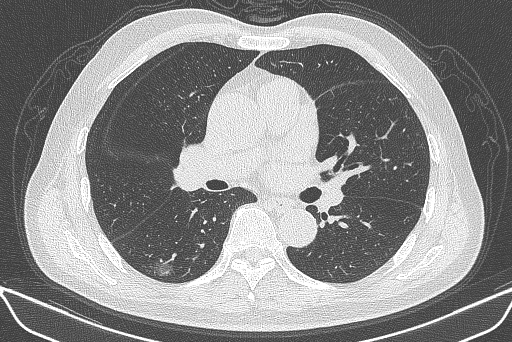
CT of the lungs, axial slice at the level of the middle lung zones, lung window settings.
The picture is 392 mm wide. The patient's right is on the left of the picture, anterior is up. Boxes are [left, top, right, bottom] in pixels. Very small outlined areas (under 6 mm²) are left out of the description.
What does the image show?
There is a nodule in the mid right lung, surrounded by aerated lung, toward the back, measuring about 1.7 x 1.5 cm on this slice. Suspicious for primary lung cancer.
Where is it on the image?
Its bounding box is [153, 259, 174, 277].